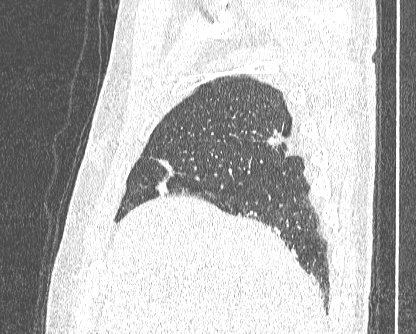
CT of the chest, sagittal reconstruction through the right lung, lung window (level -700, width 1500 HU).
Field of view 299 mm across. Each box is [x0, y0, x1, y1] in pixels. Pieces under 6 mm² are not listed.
Findings: A solid nodule is seen within the mid right lung, with aerated lung around it, toward the back; it measures about 16 x 12 mm here. Location on the image: [268, 128, 283, 146].
Conclusion: Primary lung cancer should be considered.